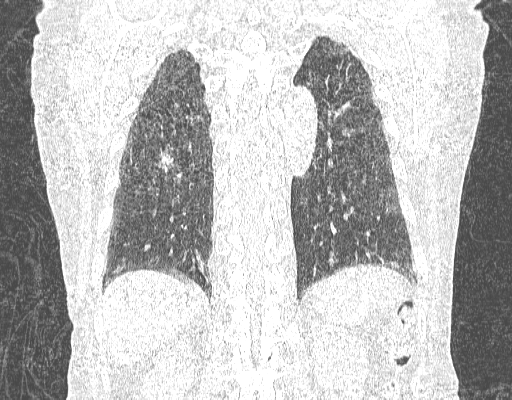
Chest CT, coronal reformatted image, lung window (level -700, width 1500 HU).
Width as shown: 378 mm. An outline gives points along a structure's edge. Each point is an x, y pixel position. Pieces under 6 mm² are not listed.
FINDINGS: There is a solid nodule within the mid right lung, with aerated lung around it, measuring about 11 by 9 mm on this plane. Its edge follows (164, 153) (170, 154) (171, 162) (163, 166) (162, 157).
IMPRESSION: Suspicious for primary lung cancer.